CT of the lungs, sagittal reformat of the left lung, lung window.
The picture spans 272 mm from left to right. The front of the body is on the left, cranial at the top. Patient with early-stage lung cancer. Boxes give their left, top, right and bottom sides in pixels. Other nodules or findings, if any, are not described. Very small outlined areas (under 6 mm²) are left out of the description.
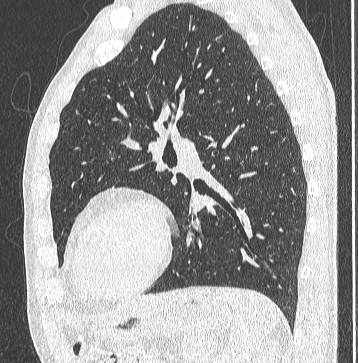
{"findings": "A nodule is seen within the mid left lung, with aerated lung around it, toward the front; it measures about 11 by 10 mm here. Only the margin of the tumor lies in this plane.", "position": "It lies within left=107, top=151, right=118, bottom=164."}